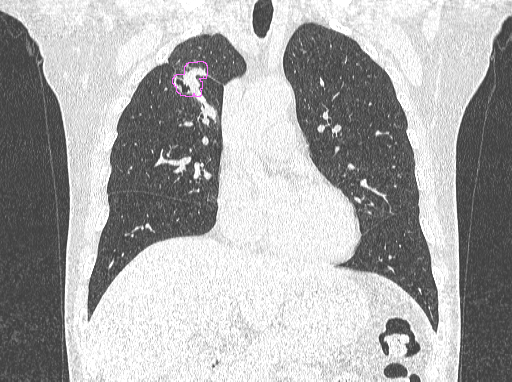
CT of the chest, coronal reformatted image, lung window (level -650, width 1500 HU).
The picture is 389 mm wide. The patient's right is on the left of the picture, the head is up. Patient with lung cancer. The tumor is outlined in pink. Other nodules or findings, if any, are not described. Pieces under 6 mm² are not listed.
- Findings: A mass is seen within the upper right lung, with aerated lung around it; it measures about 3.0 x 2.4 cm here.
- Impression: This is the known lung cancer.